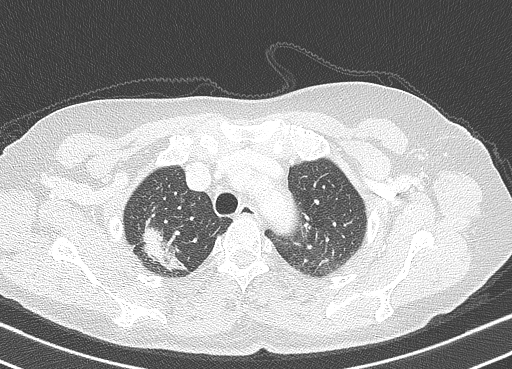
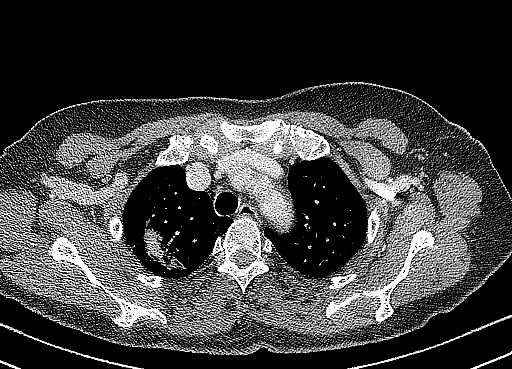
CT of the lungs, axial image, shown in a lung window and a soft-tissue window.
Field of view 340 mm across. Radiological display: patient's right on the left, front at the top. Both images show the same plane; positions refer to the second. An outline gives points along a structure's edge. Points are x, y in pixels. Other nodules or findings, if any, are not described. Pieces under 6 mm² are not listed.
This slice shows a solid mass in the upper right lung, surrounded by aerated lung, about 40 by 18 mm. It has a median attenuation of about 15 HU. Outline: (148, 225) (151, 225) (154, 228) (157, 227) (159, 229) (161, 237) (167, 242) (170, 248) (175, 251) (175, 257) (177, 260) (184, 263) (186, 268) (185, 271) (171, 272) (169, 269) (165, 269) (142, 249) (142, 246) (144, 244) (142, 237) (146, 232) (145, 228). Concerning for primary lung cancer.